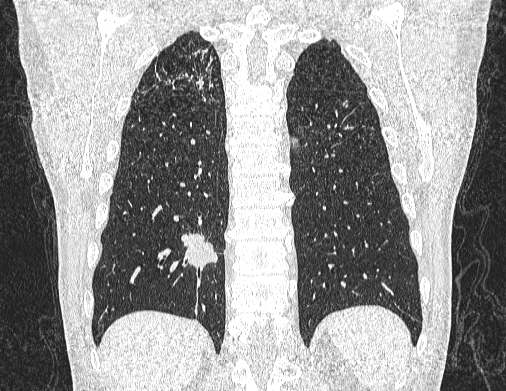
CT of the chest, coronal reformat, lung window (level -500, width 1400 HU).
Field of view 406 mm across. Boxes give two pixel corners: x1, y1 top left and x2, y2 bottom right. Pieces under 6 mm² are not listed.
- Findings: There is a solid mass within the lower right lung, with aerated lung around it, measuring about 35 x 29 mm on this plane.
- Position: Its bounding box is x1=183 y1=230 x2=217 y2=269.
- Impression: Primary lung cancer should be considered.